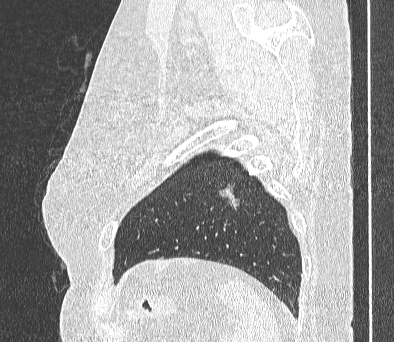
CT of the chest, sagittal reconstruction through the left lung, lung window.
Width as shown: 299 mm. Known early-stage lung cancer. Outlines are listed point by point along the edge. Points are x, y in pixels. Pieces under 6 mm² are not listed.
Description: This plane shows a nodule in the left lung, surrounded by aerated lung, about 2.5 x 1.9 cm. Its outline runs through 231,180 234,180 235,182 234,187 237,198 244,200 244,204 238,205 237,211 234,211 231,208 229,208 228,199 226,196 221,196 218,194 220,187 226,186 227,183 229,183.
IMPRESSION: In keeping with the known early-stage lung cancer.